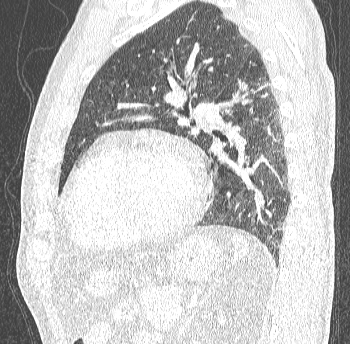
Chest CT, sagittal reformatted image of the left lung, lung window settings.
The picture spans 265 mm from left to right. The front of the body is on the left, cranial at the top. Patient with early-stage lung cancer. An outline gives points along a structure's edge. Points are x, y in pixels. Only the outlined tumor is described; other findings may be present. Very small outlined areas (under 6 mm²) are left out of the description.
There is a lesion within the left lung, with aerated lung around it, posteriorly, measuring about 19 x 15 mm on this plane. Its outline runs through 241,81 244,81 246,83 247,97 252,99 252,101 248,102 247,104 242,104 240,101 233,100 233,97 236,94 236,91 239,88. This is the known early-stage lung cancer.